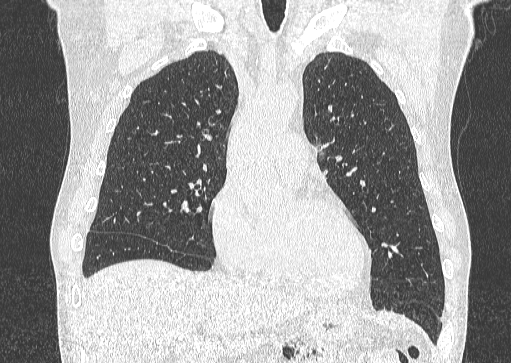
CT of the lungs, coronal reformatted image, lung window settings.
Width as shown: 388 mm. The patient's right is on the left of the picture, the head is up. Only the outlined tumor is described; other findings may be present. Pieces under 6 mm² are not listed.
Description: There is a nodule in the mid left lung, measuring about 16 by 10 mm on this plane.
Impression: Primary lung cancer should be considered.